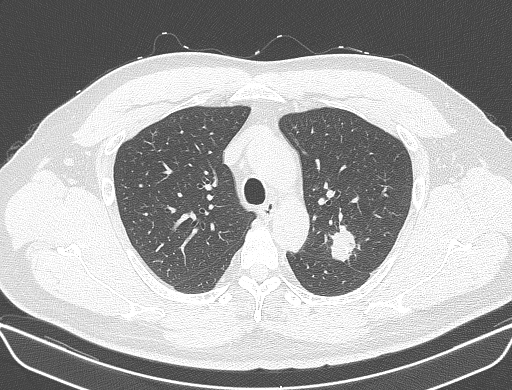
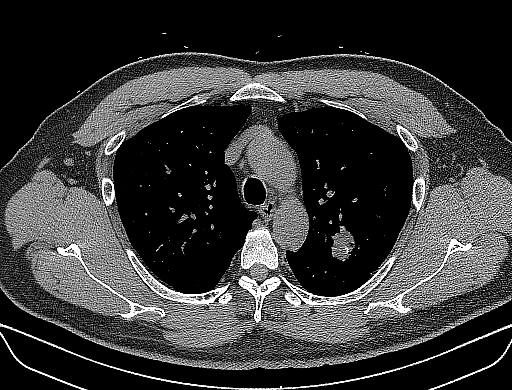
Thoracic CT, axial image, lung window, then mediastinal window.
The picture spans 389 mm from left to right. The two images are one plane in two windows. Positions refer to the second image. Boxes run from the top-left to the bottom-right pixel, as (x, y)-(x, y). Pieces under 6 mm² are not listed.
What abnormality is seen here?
There is a solid lesion within the upper left lung, with aerated lung around it, posteriorly, measuring about 2.8 x 1.9 cm on this slice. Primary lung cancer should be considered.
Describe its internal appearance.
It has a median attenuation of about 15 HU.
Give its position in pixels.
It lies within (330, 224)-(354, 260).